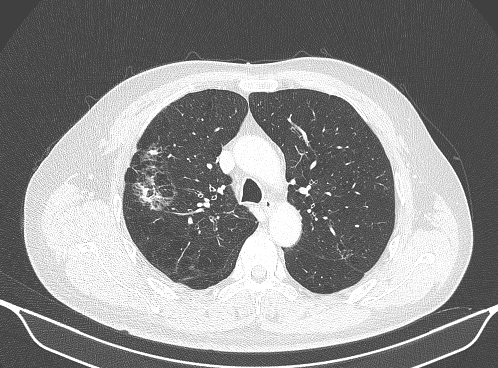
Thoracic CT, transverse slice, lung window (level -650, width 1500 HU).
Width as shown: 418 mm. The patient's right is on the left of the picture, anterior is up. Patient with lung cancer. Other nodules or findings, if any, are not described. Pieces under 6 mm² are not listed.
Findings: This slice shows a mass within the right lung, with aerated lung around it, about 5.4 x 4.0 cm.
Conclusion: This is the known lung cancer.